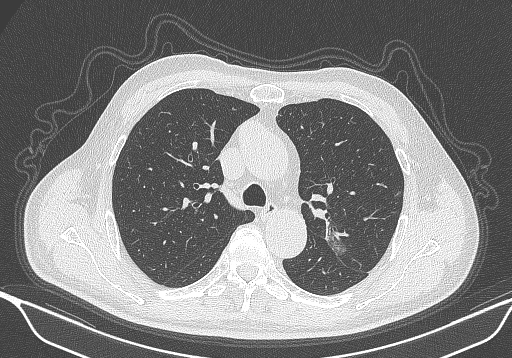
CT of the chest, axial slice, lung window.
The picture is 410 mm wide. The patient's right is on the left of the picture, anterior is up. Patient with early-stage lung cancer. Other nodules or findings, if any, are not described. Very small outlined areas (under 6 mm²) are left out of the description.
Mass in the left lung, surrounded by aerated lung, posteriorly, about 3.1 x 1.8 cm in this plane. In keeping with the known early-stage lung cancer.